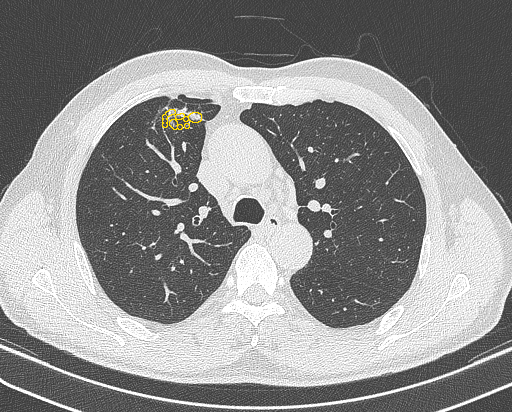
Chest CT, transverse slice, lung window.
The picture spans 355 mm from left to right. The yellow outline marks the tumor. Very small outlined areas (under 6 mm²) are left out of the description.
Description: Four separate areas of tumor are outlined on this slice. The tumor lies within the right lung, with aerated lung around it, anteriorly. Part 1 measures about 9 by 7 mm. Part 2 measures about 13 by 6 mm. Part 3 measures about 7 by 5 mm. Part 4 measures about 6 by 3 mm. The tumor is larger on the slices below.